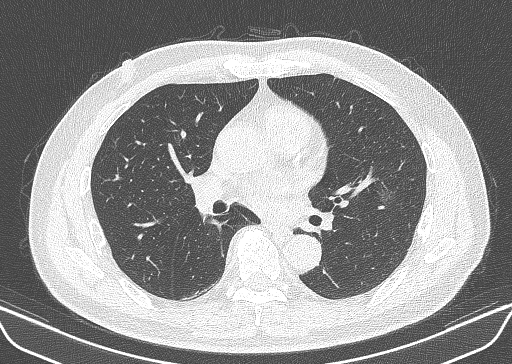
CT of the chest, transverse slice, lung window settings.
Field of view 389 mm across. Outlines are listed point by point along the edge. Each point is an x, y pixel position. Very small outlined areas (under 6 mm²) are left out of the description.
On this image: Ground-glass nodule within the mid left lung, with aerated lung around it, about 1.6 x 1.1 cm in this plane. Its edge follows 391,189 394,189 396,191 396,193 393,196 394,199 392,201 386,204 383,201 380,201 378,199 381,193 386,190 389,191.
Summary: Primary lung cancer should be considered.